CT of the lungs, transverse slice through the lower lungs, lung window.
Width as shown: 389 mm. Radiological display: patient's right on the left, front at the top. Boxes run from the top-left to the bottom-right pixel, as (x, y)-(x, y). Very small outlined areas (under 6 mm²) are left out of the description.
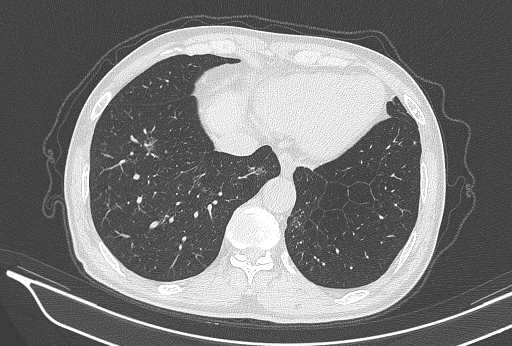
- Findings: A nodule is seen within the lower right lung, with aerated lung around it; it measures about 1.2 x 1.1 cm here. The tumor is larger on the slices below.
- Position: (145, 137)-(158, 152).